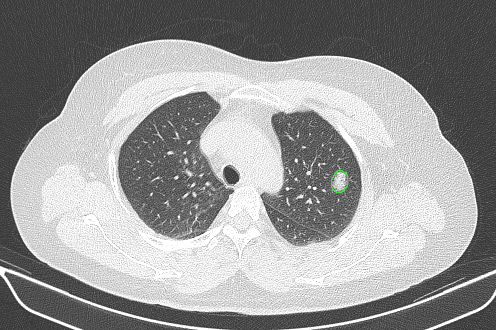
CT of the lungs, axial image through the upper lungs, lung window (level -600, width 1500 HU).
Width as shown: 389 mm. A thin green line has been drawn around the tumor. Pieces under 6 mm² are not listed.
Findings: Solid nodule within the upper left lung, with aerated lung around it, about 17 by 12 mm in this plane.
IMPRESSION: Concerning for primary lung cancer.